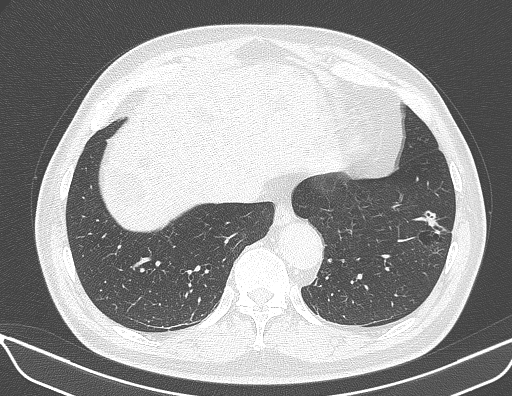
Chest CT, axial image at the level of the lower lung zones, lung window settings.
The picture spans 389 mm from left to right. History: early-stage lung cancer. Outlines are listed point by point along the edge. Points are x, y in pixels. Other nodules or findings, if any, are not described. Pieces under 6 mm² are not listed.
This slice shows a lesion within the lower left lung, with aerated lung around it, about 30 by 24 mm. Its edge follows 427,211 430,211 437,216 438,229 442,232 442,236 440,238 431,239 438,243 436,246 422,243 415,237 418,231 424,229 424,226 423,223 418,220 413,222 412,217. In keeping with the known early-stage lung cancer.